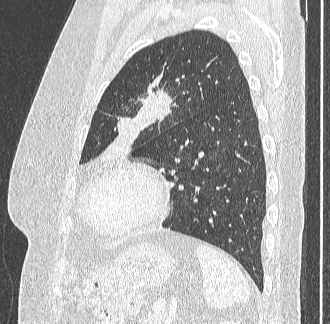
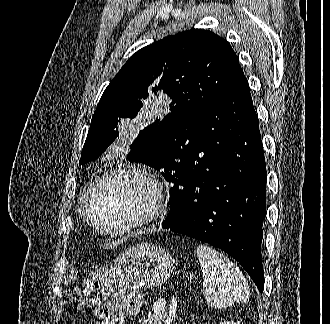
Thoracic CT, sagittal reconstruction through the left lung, lung window, then mediastinal window.
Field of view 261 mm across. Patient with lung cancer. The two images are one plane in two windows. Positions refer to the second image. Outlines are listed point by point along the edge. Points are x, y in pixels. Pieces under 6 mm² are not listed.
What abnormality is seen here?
A solid mass is seen in the mid left lung; it measures about 50 x 24 mm here. This is the known lung cancer.
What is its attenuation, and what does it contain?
It has a median density of about 55 HU.
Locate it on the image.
Outline: 156,92 163,92 167,99 174,101 174,109 165,115 161,115 158,124 148,125 140,132 133,133 131,130 123,132 119,129 119,118 130,118 132,114 138,112 141,102 148,99 150,95 153,95.